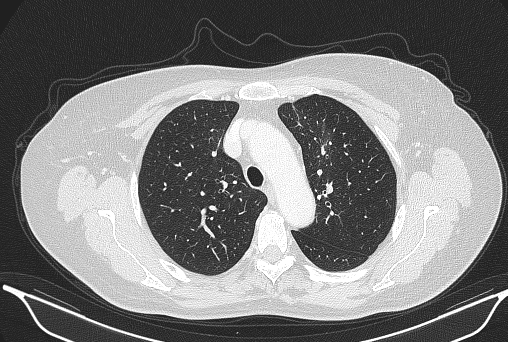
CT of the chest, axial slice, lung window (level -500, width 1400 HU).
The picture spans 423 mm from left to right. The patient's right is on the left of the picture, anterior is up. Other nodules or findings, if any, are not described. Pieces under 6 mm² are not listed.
This slice shows a lesion in the upper left lung, surrounded by aerated lung, anteriorly, about 2.9 x 1.9 cm. Suspicious for primary lung cancer.